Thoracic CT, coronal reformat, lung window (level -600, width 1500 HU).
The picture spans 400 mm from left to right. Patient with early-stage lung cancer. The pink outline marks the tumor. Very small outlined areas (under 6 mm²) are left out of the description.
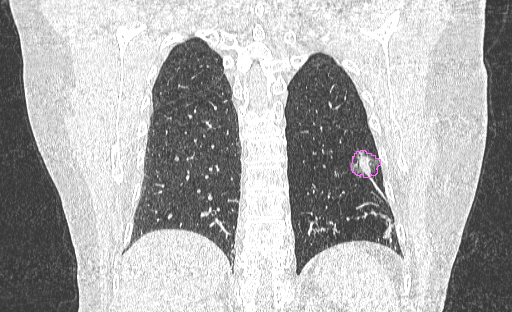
This plane shows a lesion within the lower left lung, about 23 by 22 mm. In keeping with the known early-stage lung cancer.